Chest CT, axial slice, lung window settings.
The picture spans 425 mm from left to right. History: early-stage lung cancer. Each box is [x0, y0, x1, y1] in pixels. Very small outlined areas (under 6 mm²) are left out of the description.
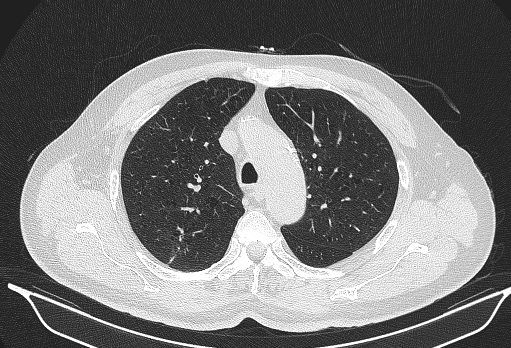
Findings: This slice shows a nodule within the right lung, with aerated lung around it, toward the back, about 4 x 4 mm. The tumor is larger on the slices above. Its bounding box is [178, 238, 182, 241].